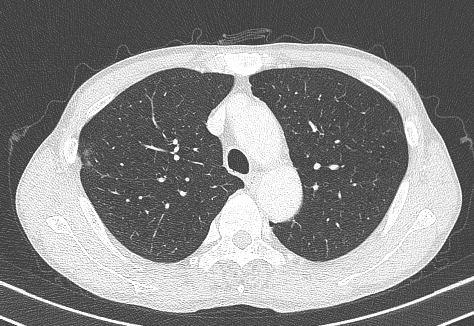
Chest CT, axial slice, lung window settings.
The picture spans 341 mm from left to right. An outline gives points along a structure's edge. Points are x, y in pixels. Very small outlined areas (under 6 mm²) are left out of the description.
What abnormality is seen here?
A nodule is seen within the upper right lung, with aerated lung around it; it measures about 12 x 9 mm here. This slice lies near the upper end of the tumor.
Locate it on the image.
Its outline runs through (86, 152) (89, 152) (89, 157) (92, 158) (92, 160) (94, 161) (94, 165) (84, 165) (84, 162) (89, 160) (88, 158) (86, 158).